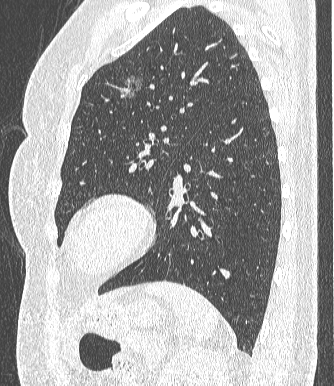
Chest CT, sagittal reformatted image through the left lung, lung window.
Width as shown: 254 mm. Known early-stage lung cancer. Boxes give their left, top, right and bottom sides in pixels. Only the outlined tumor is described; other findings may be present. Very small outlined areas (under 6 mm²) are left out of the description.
This plane shows a nodule within the upper left lung, with aerated lung around it, about 23 x 16 mm. It lies within left=119, top=75, right=141, bottom=100. In keeping with the known early-stage lung cancer.